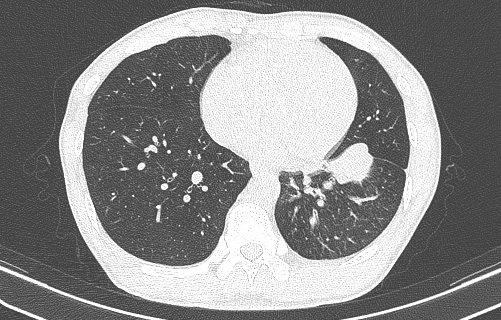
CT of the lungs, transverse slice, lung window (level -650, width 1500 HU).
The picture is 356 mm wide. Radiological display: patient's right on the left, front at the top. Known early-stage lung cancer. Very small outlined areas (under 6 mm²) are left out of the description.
There is a solid mass within the lower left lung, with aerated lung around it, measuring about 33 x 27 mm on this slice. This is the known early-stage lung cancer.